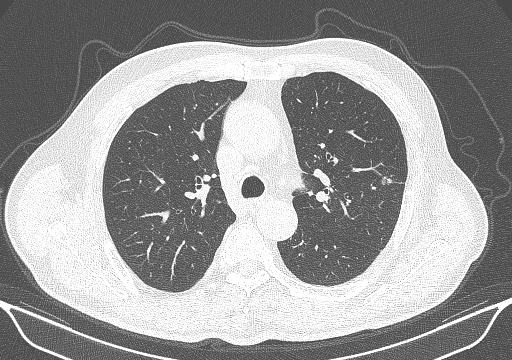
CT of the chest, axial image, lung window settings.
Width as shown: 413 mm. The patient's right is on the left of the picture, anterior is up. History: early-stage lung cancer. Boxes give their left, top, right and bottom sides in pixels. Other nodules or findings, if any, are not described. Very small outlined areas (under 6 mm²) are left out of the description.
A nodule is seen in the left lung, surrounded by aerated lung; it measures about 11 by 9 mm here. It lies within left=381, top=176, right=393, bottom=185. In keeping with the known early-stage lung cancer.